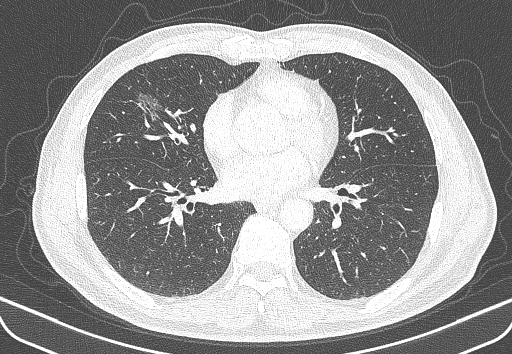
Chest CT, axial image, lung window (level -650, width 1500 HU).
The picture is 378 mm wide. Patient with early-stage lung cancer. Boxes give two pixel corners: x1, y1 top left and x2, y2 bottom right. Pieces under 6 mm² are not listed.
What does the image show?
The outlined tumor is cut in two separate parts on this slice. The tumor lies within the lower right lung, with aerated lung around it, anteriorly. Part 1 measures about 3.2 x 2.1 cm. Part 2 measures about 8 by 2 mm. This is the known early-stage lung cancer.
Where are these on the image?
Part 1. It lies within x1=137 y1=92 x2=168 y2=133. Part 2. It lies within x1=166 y1=130 x2=176 y2=131.